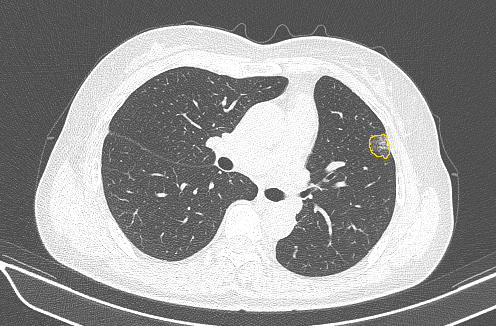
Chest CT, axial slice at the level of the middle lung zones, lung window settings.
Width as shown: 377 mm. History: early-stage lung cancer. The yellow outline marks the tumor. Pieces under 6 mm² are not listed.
Findings: There is a nodule in the mid left lung, measuring about 19 by 16 mm on this slice.
Conclusion: In keeping with the known early-stage lung cancer.